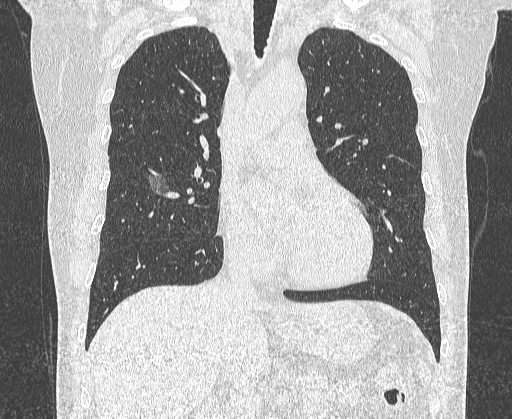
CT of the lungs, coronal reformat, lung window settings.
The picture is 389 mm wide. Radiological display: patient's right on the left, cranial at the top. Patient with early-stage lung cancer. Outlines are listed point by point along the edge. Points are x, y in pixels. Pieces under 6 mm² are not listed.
- Findings: A ground-glass nodule is seen within the mid right lung, with aerated lung around it; it measures about 20 x 18 mm here.
- Position: Its outline runs through 161,170 164,172 165,175 169,176 168,182 169,191 166,191 165,194 154,195 150,186 150,175 152,175 154,172 156,174 157,172.
- Impression: This is the known early-stage lung cancer.